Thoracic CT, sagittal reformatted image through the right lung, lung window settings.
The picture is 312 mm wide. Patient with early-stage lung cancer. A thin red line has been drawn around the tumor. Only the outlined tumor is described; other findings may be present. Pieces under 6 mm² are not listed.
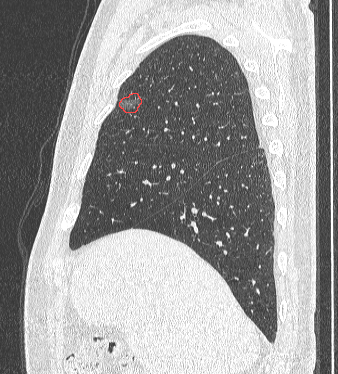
FINDINGS: Nodule within the right lung, with aerated lung around it, toward the front, about 20 by 16 mm in this plane.
IMPRESSION: This is the known early-stage lung cancer.